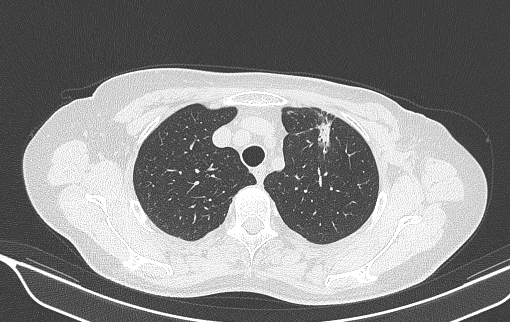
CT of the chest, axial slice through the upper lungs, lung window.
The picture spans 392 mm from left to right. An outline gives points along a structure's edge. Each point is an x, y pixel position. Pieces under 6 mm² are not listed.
Description: A nodule is seen within the upper left lung, with aerated lung around it, anteriorly; it measures about 3.0 x 1.6 cm here. Outline: (318, 114) (321, 116) (324, 114) (326, 116) (325, 118) (332, 124) (329, 128) (332, 133) (332, 136) (329, 139) (330, 148) (325, 152) (322, 150) (317, 141) (320, 133) (313, 128) (315, 125) (318, 127) (320, 126) (319, 124) (321, 121) (316, 117).
Conclusion: Suspicious for primary lung cancer.